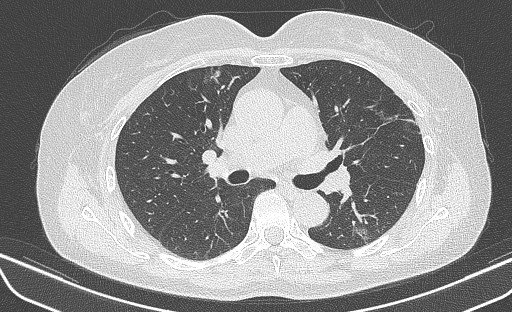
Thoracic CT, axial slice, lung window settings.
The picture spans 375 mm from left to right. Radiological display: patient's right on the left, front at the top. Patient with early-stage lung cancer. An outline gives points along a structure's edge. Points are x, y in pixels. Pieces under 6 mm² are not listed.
FINDINGS: A nodule is seen within the right lung, with aerated lung around it, anteriorly; it measures about 16 x 11 mm here. Its edge follows 218,69 221,71 220,73 221,77 219,80 217,82 214,82 213,80 212,83 206,85 204,77 206,77 211,70 216,71.
Impression: This is the known early-stage lung cancer.